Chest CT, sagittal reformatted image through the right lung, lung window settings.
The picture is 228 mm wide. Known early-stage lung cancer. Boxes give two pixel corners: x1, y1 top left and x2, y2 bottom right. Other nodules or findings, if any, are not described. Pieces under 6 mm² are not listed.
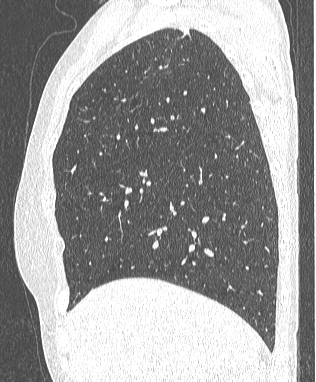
{"findings": "There is a lesion in the upper right lung, surrounded by aerated lung, measuring about 6 by 5 mm on this plane. Only the margin of the tumor lies in this plane.", "position": "x1=164 y1=62 x2=169 y2=68."}